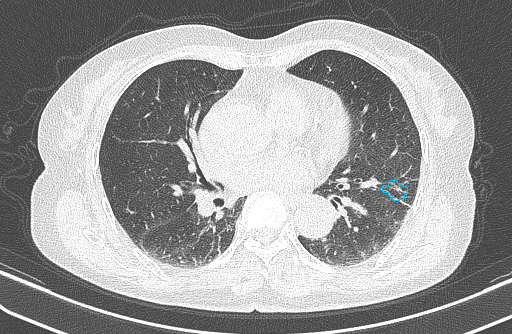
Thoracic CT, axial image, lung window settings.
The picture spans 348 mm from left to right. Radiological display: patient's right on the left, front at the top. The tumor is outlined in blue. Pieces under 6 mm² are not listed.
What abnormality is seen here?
A nodule is seen within the left lung, with aerated lung around it; it measures about 1.7 x 1.3 cm here. Suspicious for primary lung cancer.